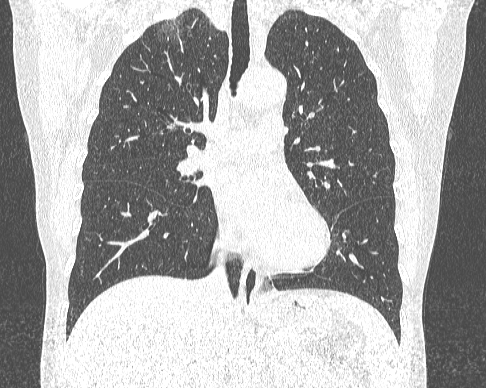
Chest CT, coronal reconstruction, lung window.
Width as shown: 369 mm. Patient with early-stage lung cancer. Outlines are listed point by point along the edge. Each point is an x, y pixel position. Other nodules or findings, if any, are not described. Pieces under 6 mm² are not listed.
- Findings: There is a lesion in the upper right lung, measuring about 24 by 21 mm on this plane.
- Position: (178, 16) (180, 16) (183, 21) (183, 33) (181, 36) (182, 40) (179, 44) (175, 44) (173, 41) (168, 42) (163, 41) (162, 36) (159, 32) (160, 25) (164, 24) (168, 18) (170, 18) (171, 20) (175, 20).
- Impression: In keeping with the known early-stage lung cancer.